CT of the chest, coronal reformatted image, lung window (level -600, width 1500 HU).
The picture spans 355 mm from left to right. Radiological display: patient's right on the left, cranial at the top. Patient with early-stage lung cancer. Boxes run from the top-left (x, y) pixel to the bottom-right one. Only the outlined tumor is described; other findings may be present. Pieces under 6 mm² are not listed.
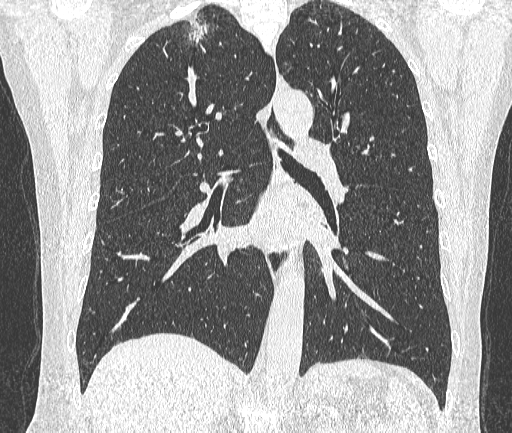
On this image: A nodule is seen within the upper right lung; it measures about 2.7 x 2.4 cm here. Position: (182, 12) to (216, 49).
IMPRESSION: This is the known early-stage lung cancer.